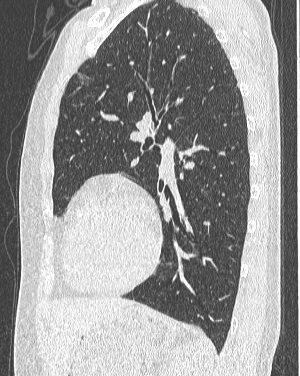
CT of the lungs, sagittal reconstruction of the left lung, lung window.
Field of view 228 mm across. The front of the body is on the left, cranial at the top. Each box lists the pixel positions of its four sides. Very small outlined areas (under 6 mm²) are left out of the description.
This plane shows a pure ground-glass nodule within the upper left lung, with aerated lung around it, toward the front, about 15 by 13 mm. Position: left=77, top=70, right=92, bottom=85. Concerning for primary lung cancer.